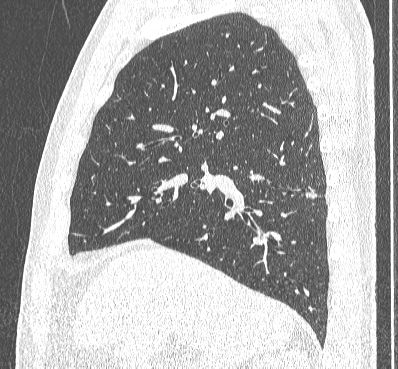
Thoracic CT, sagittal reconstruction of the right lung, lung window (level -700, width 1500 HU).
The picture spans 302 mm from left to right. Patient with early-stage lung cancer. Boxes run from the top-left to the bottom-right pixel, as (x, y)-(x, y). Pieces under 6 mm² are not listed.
A nodule is seen within the right lung, with aerated lung around it, toward the back; it measures about 12 by 11 mm here. It lies within (305, 188)-(317, 199). This is the known early-stage lung cancer.